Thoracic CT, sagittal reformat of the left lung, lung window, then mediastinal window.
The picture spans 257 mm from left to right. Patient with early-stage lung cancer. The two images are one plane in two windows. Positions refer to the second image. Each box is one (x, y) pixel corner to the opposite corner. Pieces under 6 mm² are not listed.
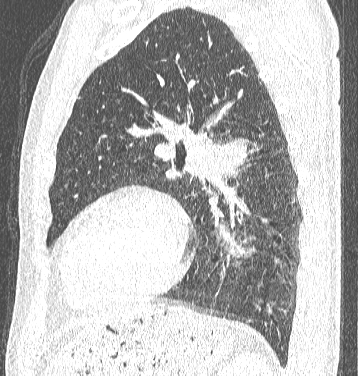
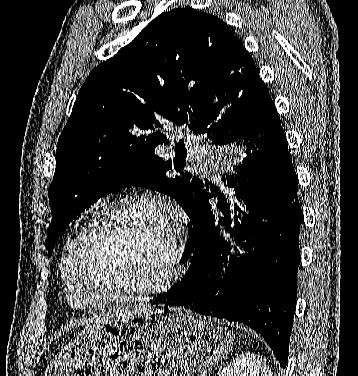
Findings: This plane shows a solid mass within the mid left lung, about 41 x 31 mm. It has a median density of about 30 HU. Location on the image: (196, 139) to (248, 187).
Impression: This is the known early-stage lung cancer.